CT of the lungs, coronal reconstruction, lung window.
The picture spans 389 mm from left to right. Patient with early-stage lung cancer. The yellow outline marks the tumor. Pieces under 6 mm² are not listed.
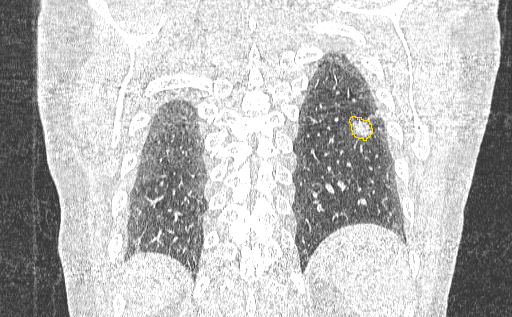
FINDINGS: This plane shows a solid nodule within the mid left lung, with aerated lung around it, about 2.0 x 1.5 cm.
Conclusion: In keeping with the known early-stage lung cancer.